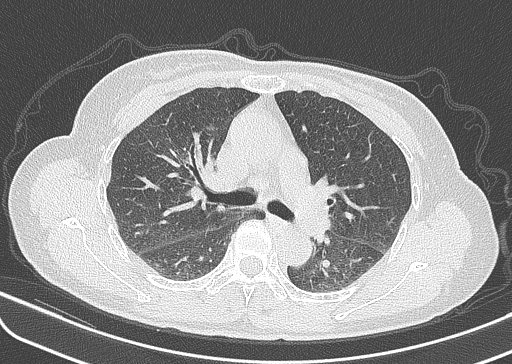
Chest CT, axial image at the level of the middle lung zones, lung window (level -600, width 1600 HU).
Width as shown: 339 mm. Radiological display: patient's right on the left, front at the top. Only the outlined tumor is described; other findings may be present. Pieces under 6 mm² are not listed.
A lesion is seen in the mid right lung; it measures about 24 by 13 mm here. Concerning for primary lung cancer.